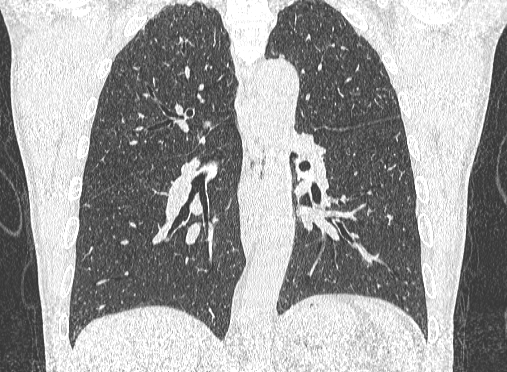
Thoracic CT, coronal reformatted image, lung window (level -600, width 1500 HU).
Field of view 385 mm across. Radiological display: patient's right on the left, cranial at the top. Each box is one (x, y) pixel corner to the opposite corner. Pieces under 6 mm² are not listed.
A nodule is seen in the right lung; it measures about 10 x 8 mm here. It lies within (203, 120) to (213, 129). Suspicious for primary lung cancer.